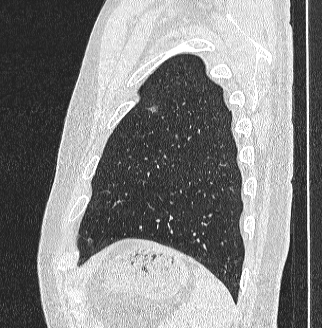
CT of the chest, sagittal reconstruction through the left lung, lung window.
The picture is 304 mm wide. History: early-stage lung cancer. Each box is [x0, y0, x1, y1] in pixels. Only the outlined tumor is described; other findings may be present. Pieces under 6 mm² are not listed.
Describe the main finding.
This plane shows a nodule within the left lung, with aerated lung around it, about 11 x 10 mm. In keeping with the known early-stage lung cancer.
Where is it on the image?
Its bounding box is [148, 105, 158, 114].